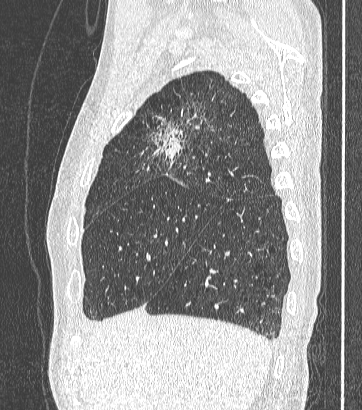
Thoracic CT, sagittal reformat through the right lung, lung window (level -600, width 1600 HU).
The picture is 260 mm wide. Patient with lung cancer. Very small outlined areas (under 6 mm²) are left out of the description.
This plane shows a mass in the mid right lung, surrounded by aerated lung, about 42 by 28 mm. In keeping with the known lung cancer.